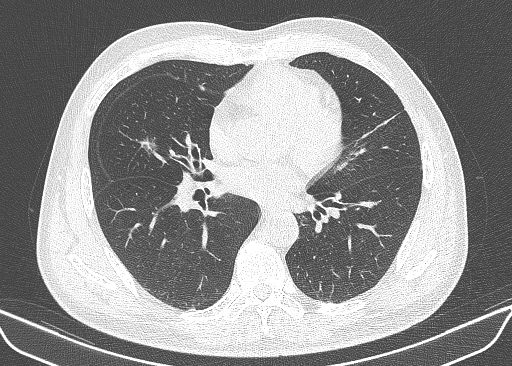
Chest CT, axial slice, lung window.
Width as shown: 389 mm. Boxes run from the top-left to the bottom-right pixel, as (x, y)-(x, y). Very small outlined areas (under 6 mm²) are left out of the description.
This slice shows a nodule in the right lung, surrounded by aerated lung, about 1.5 x 1.4 cm. Position: (139, 137)-(157, 155). Primary lung cancer should be considered.